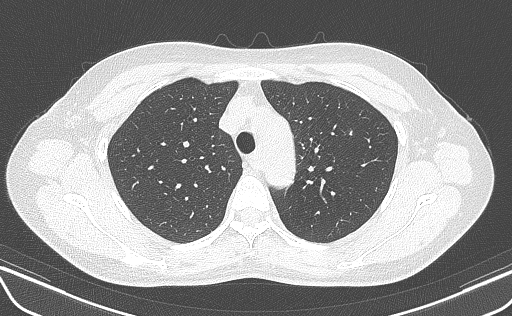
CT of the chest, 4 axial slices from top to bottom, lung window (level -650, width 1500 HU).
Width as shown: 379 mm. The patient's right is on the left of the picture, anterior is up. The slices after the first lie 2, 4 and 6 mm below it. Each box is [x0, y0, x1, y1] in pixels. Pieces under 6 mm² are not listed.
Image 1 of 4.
A nodule is seen within the upper left lung, with aerated lung around it; it measures about 11 by 8 mm here. This slice lies near the upper end of the tumor. Location on the image: [345, 125, 355, 138].
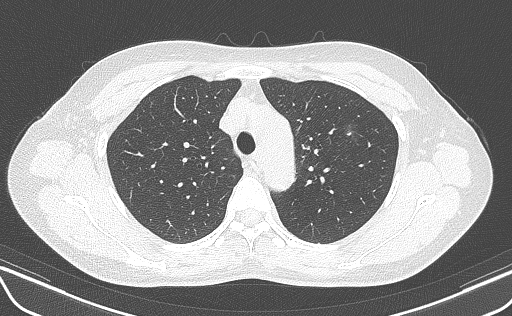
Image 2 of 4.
It measures about 1.4 x 1.2 cm on this slice. Its bounding box is [343, 124, 356, 139].
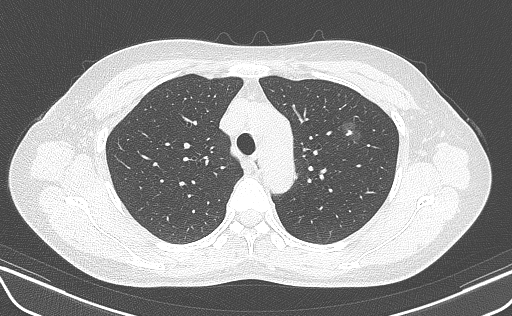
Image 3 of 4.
It measures about 18 x 12 mm on this slice.
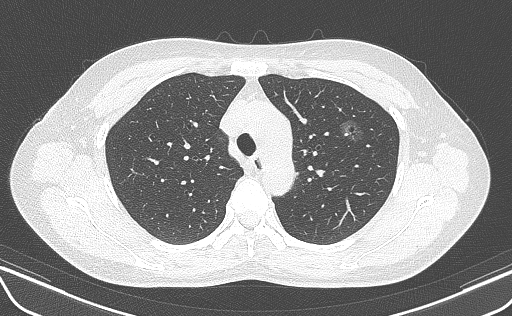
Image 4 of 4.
The nodule measures about 19 x 13 mm here.
Summary: Nodule measuring 1.9 x 1.3 cm on its widest slice and 12 mm from top to bottom, volume about 1.3 mL. Primary lung cancer should be considered.